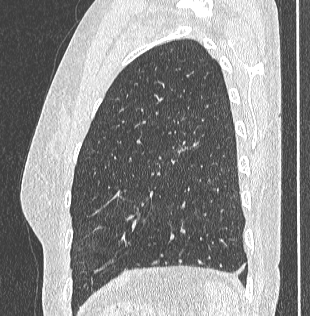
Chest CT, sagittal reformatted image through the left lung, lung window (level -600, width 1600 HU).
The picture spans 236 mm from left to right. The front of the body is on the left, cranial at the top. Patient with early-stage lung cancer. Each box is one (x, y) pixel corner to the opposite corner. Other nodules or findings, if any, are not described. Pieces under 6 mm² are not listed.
Description: Nodule within the mid left lung, with aerated lung around it, about 5 x 5 mm in this plane. This plane passes near the tumor's edge. It lies within (176, 149) to (181, 154).